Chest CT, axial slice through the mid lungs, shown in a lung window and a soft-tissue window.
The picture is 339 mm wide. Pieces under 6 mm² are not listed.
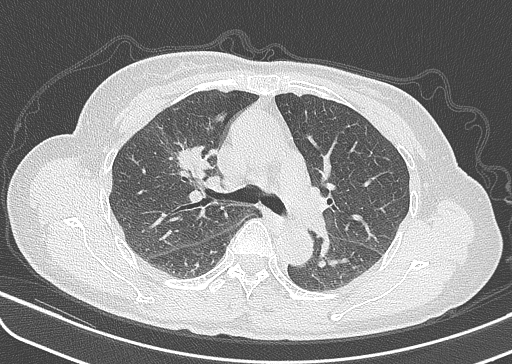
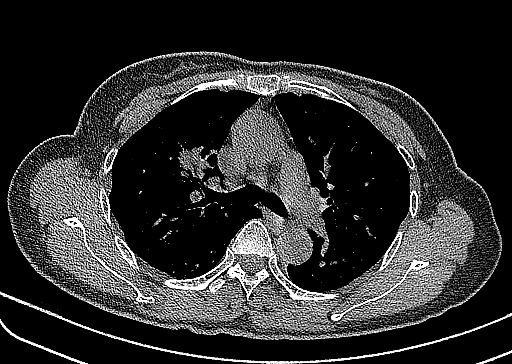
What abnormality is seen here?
There is a solid lesion in the mid right lung, surrounded by aerated lung, measuring about 23 x 21 mm on this slice. Concerning for primary lung cancer.